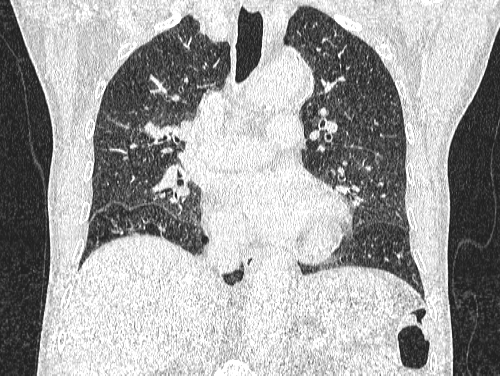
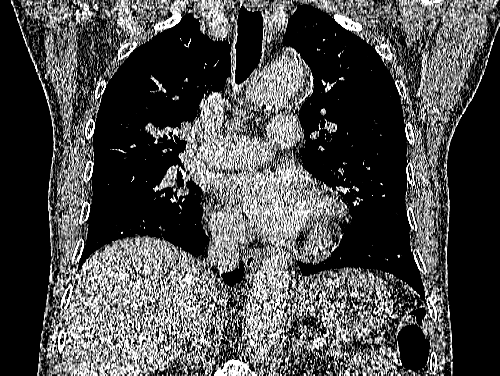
CT of the chest, coronal reconstruction, lung window, then mediastinal window.
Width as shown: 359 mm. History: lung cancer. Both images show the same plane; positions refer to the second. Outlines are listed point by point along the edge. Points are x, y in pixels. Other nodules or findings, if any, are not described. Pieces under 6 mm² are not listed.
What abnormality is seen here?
There is a lesion within the mid right lung, measuring about 22 by 11 mm on this plane. This plane passes near the tumor's edge.
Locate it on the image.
Its outline runs through (147, 124) (158, 125) (159, 134) (165, 135) (167, 138) (169, 138) (169, 141) (167, 141) (165, 144) (160, 144) (159, 142) (157, 142) (156, 139) (152, 137) (149, 131) (147, 133) (144, 130) (144, 127).